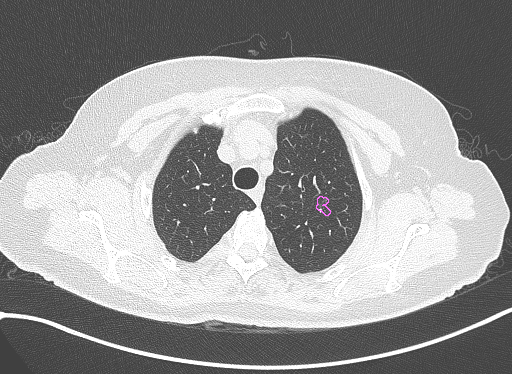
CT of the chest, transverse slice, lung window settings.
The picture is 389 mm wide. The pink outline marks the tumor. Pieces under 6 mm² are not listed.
This slice shows a ground-glass nodule in the upper left lung, surrounded by aerated lung, about 15 x 10 mm. Suspicious for primary lung cancer.